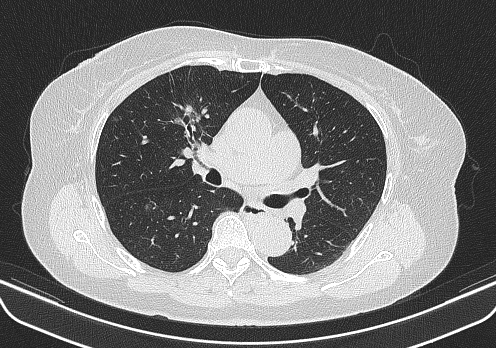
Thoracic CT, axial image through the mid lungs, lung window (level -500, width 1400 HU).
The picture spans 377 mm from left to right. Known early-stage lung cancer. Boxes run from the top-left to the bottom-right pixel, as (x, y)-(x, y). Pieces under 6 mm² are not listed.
Nodule in the mid right lung, toward the front, about 2.3 x 2.1 cm in this plane. It lies within (174, 105)-(202, 131). In keeping with the known early-stage lung cancer.